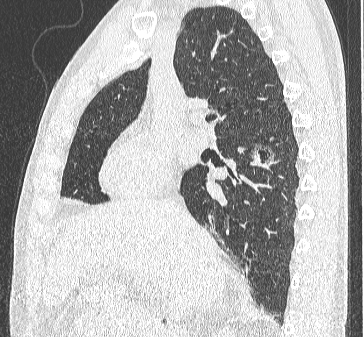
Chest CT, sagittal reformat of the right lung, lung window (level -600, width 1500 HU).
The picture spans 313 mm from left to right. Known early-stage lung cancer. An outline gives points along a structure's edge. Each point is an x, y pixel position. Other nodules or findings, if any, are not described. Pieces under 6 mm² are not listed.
On this image: This plane shows a nodule in the mid right lung, surrounded by aerated lung, posteriorly, about 2.4 x 2.3 cm. Its outline runs through 259,144 261,145 262,144 264,145 268,144 274,150 275,156 273,158 272,165 269,168 264,169 260,167 258,168 250,162 253,157 252,150.
Conclusion: In keeping with the known early-stage lung cancer.